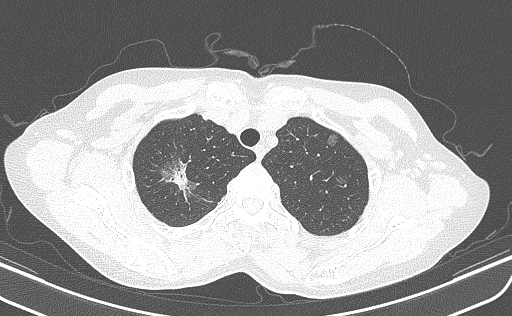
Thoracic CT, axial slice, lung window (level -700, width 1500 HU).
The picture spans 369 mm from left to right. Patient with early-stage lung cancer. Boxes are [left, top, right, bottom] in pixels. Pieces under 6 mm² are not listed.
A mass is seen within the upper right lung, with aerated lung around it; it measures about 31 by 23 mm here. Its bounding box is [161, 157, 197, 194]. This is the known early-stage lung cancer.